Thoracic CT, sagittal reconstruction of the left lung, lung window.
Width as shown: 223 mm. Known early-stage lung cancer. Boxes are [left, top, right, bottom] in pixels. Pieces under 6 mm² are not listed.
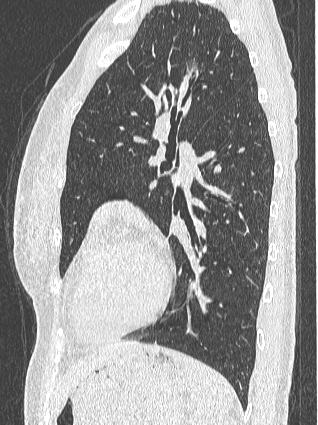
There is a mass in the upper left lung, measuring about 3.2 x 2.3 cm on this plane. Location on the image: [159, 73, 199, 99]. This is the known early-stage lung cancer.